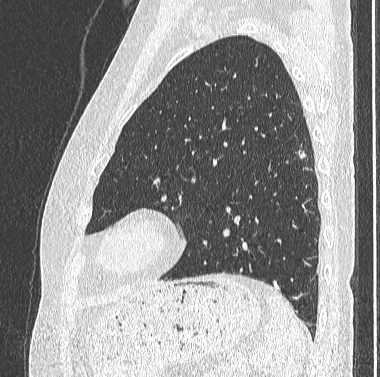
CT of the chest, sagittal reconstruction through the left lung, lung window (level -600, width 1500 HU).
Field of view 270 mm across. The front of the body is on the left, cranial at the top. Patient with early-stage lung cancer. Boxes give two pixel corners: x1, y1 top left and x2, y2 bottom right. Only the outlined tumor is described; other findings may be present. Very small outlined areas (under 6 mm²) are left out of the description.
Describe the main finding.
Nodule within the mid left lung, with aerated lung around it, toward the back, about 12 x 8 mm in this plane. In keeping with the known early-stage lung cancer.
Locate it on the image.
It lies within x1=296 y1=145 x2=306 y2=159.